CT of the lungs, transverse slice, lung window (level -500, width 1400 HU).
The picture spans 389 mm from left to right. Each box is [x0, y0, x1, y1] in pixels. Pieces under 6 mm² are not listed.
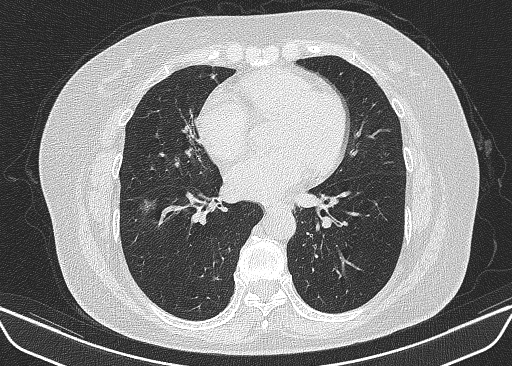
FINDINGS: There is a nodule within the right lung, with aerated lung around it, measuring about 1.8 x 1.2 cm on this slice. Location on the image: [137, 198, 159, 216].
Conclusion: Primary lung cancer should be considered.